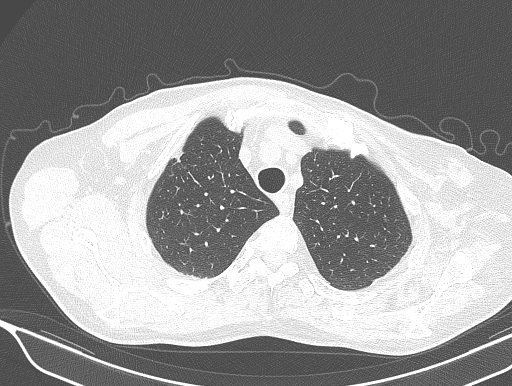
CT of the lungs, axial image through the upper lungs, lung window (level -700, width 1500 HU).
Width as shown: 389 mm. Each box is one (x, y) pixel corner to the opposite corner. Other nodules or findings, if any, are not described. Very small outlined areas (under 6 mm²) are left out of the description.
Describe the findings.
A nodule is seen in the upper right lung, surrounded by aerated lung, posteriorly; it measures about 7 by 5 mm here. The tumor is larger on the slices below.
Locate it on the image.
Its bounding box is (161, 236) to (169, 243).